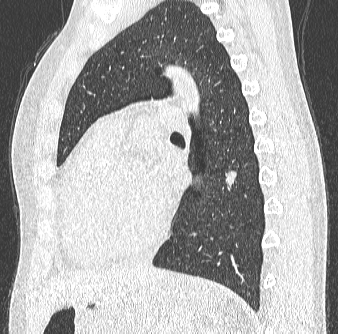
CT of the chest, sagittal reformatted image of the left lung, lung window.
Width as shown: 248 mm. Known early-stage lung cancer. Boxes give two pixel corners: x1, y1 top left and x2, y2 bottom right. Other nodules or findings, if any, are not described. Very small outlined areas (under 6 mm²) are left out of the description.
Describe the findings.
This plane shows a solid nodule in the left lung, toward the back, about 11 by 10 mm. This is the known early-stage lung cancer.
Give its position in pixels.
Location on the image: x1=225 y1=172 x2=236 y2=184.